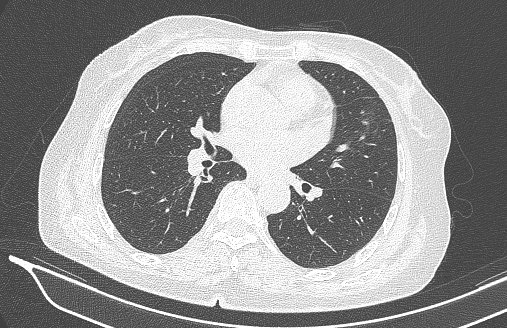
Chest CT, axial slice, lung window (level -650, width 1500 HU).
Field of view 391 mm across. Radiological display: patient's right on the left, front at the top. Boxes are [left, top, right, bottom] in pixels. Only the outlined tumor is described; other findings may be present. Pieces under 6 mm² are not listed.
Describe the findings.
A nodule is seen within the left lung, with aerated lung around it; it measures about 12 x 8 mm here. This slice lies near the upper end of the tumor.
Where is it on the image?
Position: [361, 115, 375, 125].